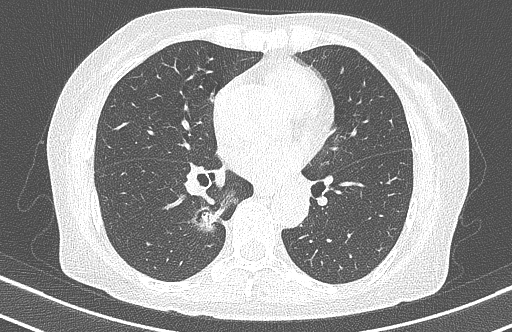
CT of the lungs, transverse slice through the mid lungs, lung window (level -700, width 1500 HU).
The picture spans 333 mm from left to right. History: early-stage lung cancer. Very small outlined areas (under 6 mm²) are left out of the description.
A lesion is seen within the mid right lung, posteriorly; it measures about 21 x 19 mm here. This is the known early-stage lung cancer.